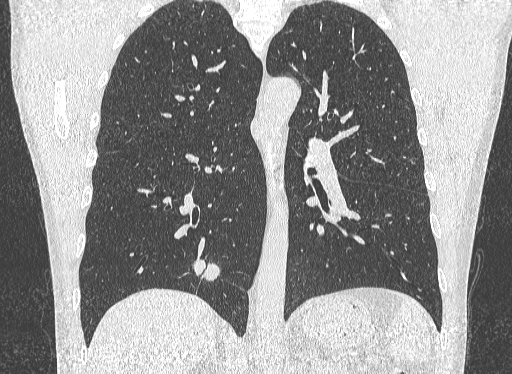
Thoracic CT, coronal reformatted image, lung window (level -600, width 1600 HU).
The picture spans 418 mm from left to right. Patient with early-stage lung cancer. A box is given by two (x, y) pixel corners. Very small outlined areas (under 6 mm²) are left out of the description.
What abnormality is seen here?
Solid lesion within the lower right lung, about 25 by 22 mm in this plane. In keeping with the known early-stage lung cancer.
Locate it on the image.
Its bounding box is (192, 255)-(220, 282).